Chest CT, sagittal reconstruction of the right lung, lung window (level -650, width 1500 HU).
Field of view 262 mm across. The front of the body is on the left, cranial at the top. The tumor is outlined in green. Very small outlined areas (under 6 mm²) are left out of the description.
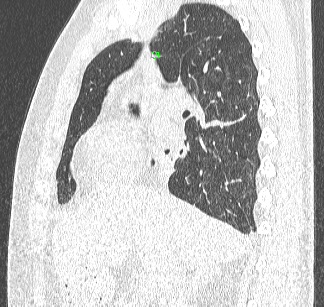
FINDINGS: A nodule is seen in the upper right lung; it measures about 6 by 5 mm here. Only the margin of the tumor lies in this plane.